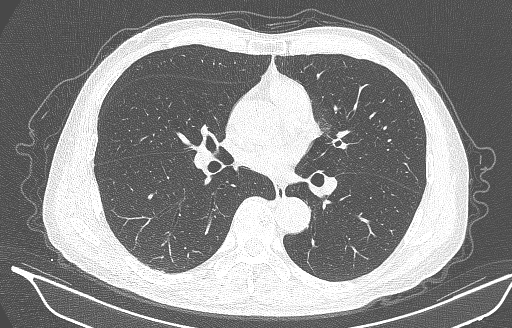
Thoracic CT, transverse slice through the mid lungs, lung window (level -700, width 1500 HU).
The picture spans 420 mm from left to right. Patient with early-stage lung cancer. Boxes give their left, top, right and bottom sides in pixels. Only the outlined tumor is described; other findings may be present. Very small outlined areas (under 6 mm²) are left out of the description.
Findings: This slice shows a nodule within the mid left lung, about 17 by 11 mm. It lies within left=319, top=118, right=333, bottom=137.
IMPRESSION: This is the known early-stage lung cancer.